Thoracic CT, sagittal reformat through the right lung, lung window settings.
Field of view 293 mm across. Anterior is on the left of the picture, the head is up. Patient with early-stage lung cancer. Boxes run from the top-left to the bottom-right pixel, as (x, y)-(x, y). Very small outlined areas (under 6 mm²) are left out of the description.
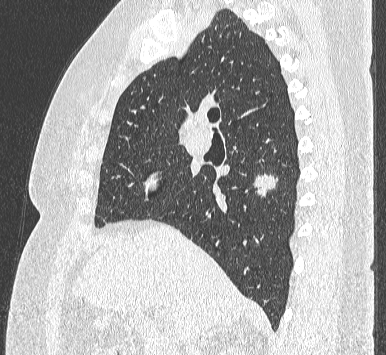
{"findings": "Solid nodule in the right lung, posteriorly, about 21 x 18 mm in this plane.", "position": "(254, 171)-(276, 196).", "impression": "In keeping with the known early-stage lung cancer."}